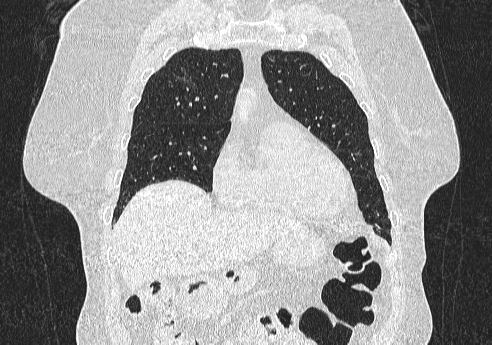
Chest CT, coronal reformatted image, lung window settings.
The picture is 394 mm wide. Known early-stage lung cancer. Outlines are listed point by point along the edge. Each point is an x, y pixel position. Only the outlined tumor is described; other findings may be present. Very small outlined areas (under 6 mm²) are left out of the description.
There is a ground-glass nodule in the upper right lung, surrounded by aerated lung, measuring about 22 x 14 mm on this plane. Outline: (181, 69) (187, 70) (187, 79) (188, 80) (197, 81) (197, 84) (195, 85) (195, 89) (194, 89) (193, 85) (190, 87) (190, 89) (187, 89) (187, 87) (185, 85) (183, 85) (182, 83) (180, 83) (178, 80) (172, 79) (173, 75) (181, 74). This is the known early-stage lung cancer.